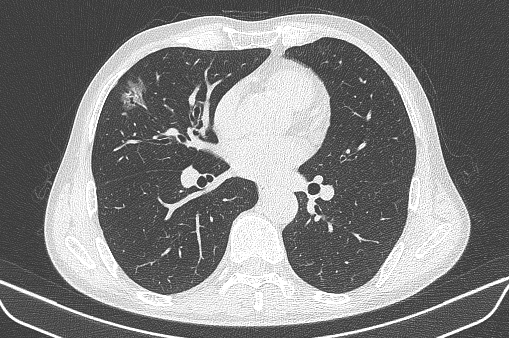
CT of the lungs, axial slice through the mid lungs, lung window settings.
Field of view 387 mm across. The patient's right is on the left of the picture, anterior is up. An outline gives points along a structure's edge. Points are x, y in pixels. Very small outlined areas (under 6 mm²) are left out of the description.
This slice shows a nodule within the mid right lung, with aerated lung around it, toward the front, about 26 x 23 mm. Outline: (139, 80) (142, 80) (141, 82) (145, 84) (143, 94) (147, 102) (143, 105) (144, 107) (142, 109) (139, 107) (137, 109) (124, 108) (120, 103) (120, 96) (124, 89) (124, 85) (127, 81) (137, 82). Suspicious for primary lung cancer.